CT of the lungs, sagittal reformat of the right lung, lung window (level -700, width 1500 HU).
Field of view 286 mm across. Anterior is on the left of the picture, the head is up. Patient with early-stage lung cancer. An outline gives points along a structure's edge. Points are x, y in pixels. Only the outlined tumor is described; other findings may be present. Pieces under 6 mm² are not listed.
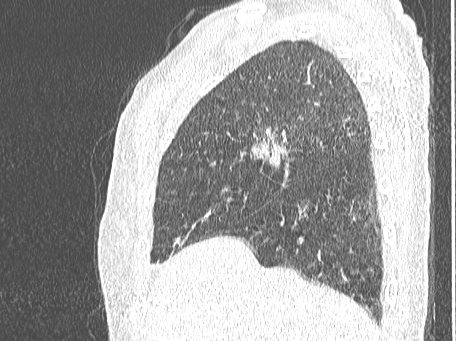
On this image: Solid nodule within the mid right lung, with aerated lung around it, about 26 by 20 mm in this plane. Its outline runs through (260, 137) (267, 137) (268, 139) (270, 137) (271, 139) (285, 140) (285, 144) (289, 148) (289, 152) (284, 162) (279, 164) (279, 170) (262, 165) (261, 158) (258, 157) (257, 154) (254, 155) (251, 151) (250, 145) (255, 139) (259, 139).
Impression: This is the known early-stage lung cancer.